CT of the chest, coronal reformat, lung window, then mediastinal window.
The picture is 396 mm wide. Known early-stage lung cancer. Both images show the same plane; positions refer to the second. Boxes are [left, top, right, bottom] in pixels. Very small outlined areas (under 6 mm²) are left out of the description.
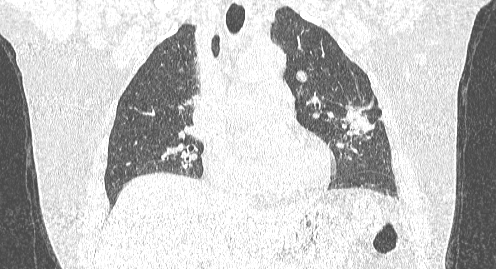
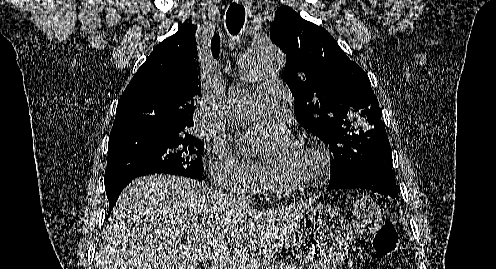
On this image: This plane shows a solid mass in the mid left lung, surrounded by aerated lung, about 31 by 24 mm. Location on the image: [343, 103, 374, 137].
IMPRESSION: In keeping with the known early-stage lung cancer.